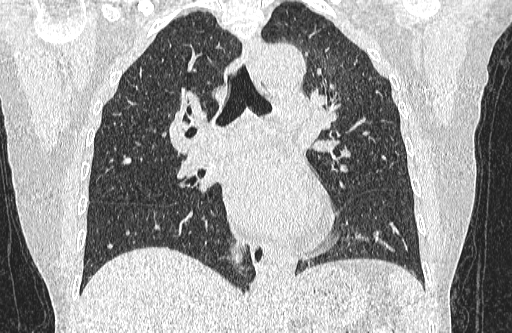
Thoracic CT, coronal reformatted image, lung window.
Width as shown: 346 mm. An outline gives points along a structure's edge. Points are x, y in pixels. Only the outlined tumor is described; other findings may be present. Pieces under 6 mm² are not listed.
There is a nodule within the upper left lung, with aerated lung around it, measuring about 9 by 6 mm on this plane. Only the margin of the tumor lies in this plane. Outline: 319,65 322,65 324,76 321,76 317,72 317,67.